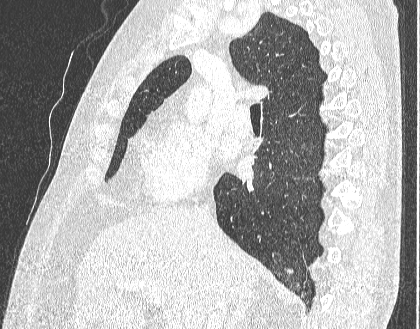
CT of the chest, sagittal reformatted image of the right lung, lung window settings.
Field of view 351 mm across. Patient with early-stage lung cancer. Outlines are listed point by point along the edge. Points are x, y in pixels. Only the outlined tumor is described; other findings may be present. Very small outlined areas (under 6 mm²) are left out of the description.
- Findings: A nodule is seen in the right lung, toward the back; it measures about 1.5 x 1.0 cm here.
- Position: Its edge follows 310,171 317,172 317,175 319,176 319,178 315,182 307,182 306,180 304,180 302,178 302,176 306,175.
- Impression: In keeping with the known early-stage lung cancer.